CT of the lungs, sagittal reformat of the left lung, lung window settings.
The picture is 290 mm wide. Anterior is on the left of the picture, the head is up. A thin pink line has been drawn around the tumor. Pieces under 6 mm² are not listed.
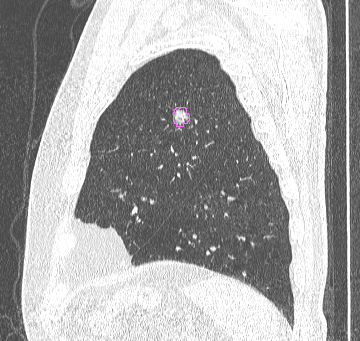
{"findings": "This plane shows a solid nodule in the mid left lung, surrounded by aerated lung, about 16 x 13 mm.", "impression": "Suspicious for primary lung cancer."}